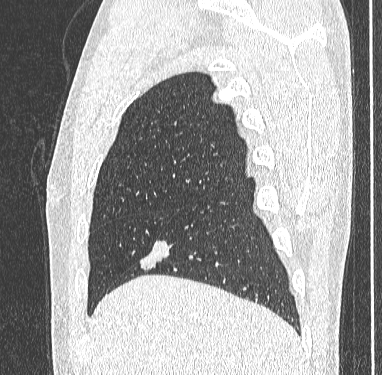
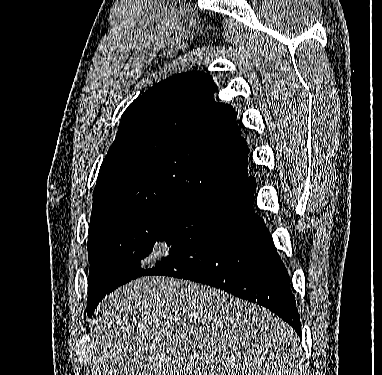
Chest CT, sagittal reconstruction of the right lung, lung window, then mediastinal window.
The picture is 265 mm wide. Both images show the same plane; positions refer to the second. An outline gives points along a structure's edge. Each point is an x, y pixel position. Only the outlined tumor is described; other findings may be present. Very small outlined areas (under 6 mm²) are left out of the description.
This plane shows a solid nodule in the lower right lung, surrounded by aerated lung, about 27 x 16 mm. It has a median density of about 30 HU. Its outline runs through (159, 239) (165, 239) (166, 244) (168, 245) (168, 253) (162, 260) (157, 261) (153, 265) (152, 270) (146, 272) (142, 269) (140, 264) (140, 258) (145, 257) (148, 252) (151, 251) (155, 242). Primary lung cancer should be considered.